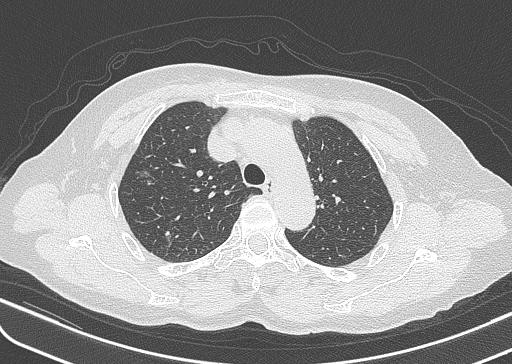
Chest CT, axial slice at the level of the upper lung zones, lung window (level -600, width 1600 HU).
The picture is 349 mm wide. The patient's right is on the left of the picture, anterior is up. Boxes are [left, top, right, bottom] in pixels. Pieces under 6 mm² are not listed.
On this image: This slice shows a nodule within the upper right lung, with aerated lung around it, about 11 by 7 mm. This slice lies near the upper end of the tumor. Location on the image: [141, 173, 152, 183].